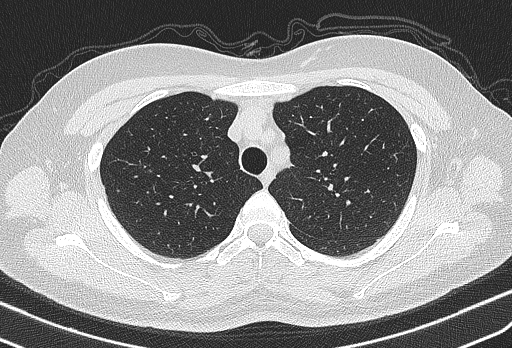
CT of the lungs, series of 5 axial images, cranial to caudal, lung window (level -500, width 1400 HU).
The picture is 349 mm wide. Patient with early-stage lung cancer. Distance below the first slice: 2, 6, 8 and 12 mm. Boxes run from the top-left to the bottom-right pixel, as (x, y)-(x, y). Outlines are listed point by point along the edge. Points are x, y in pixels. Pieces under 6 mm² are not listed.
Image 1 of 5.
A nodule is seen within the upper right lung, with aerated lung around it; it measures about 13 by 6 mm here. Outline: (138, 164) (141, 164) (144, 167) (148, 167) (148, 169) (151, 170) (151, 173) (148, 173) (147, 170) (137, 171) (136, 169) (134, 169) (134, 166).
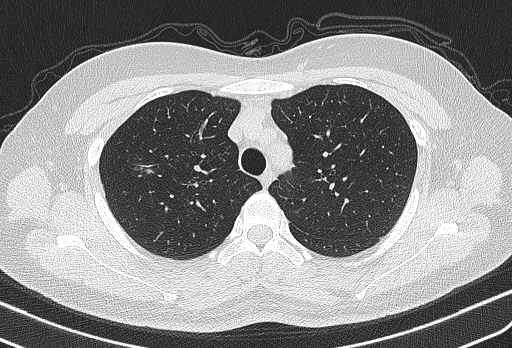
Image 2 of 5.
At this level it is about 15 by 8 mm.
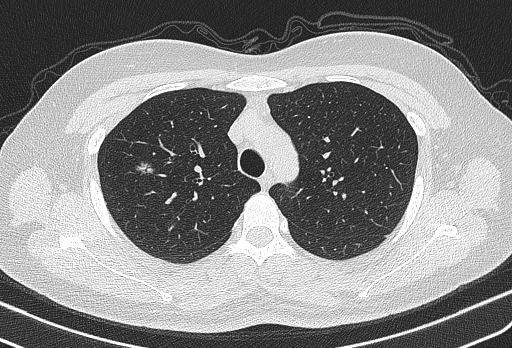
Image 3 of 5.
The nodule measures about 1.3 x 1.1 cm here. It lies within (136, 161)-(153, 175).
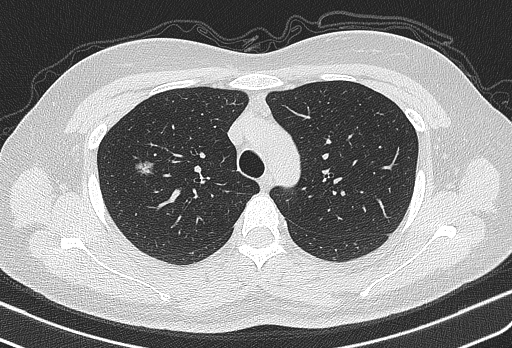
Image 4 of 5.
The nodule measures about 1.3 x 1.1 cm here. Position: (136, 160)-(153, 175).
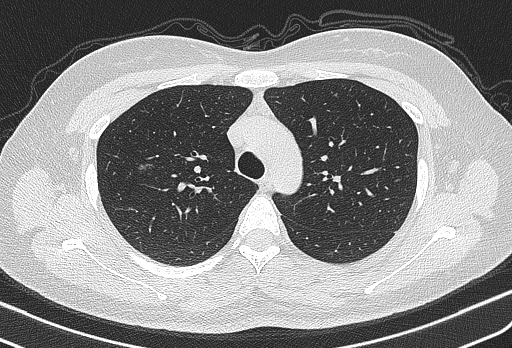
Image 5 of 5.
It measures about 12 by 11 mm on this slice. Position: (138, 162)-(153, 175).
Impression: The nodule measures 13 x 11 mm at its widest and spans 15 mm craniocaudally. This is the known early-stage lung cancer.